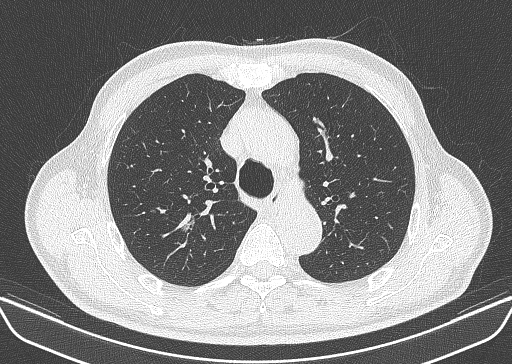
Chest CT, axial slice at the level of the upper lung zones, lung window.
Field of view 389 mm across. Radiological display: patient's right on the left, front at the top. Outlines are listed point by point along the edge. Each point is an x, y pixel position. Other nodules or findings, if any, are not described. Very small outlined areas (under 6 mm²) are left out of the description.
Findings: There is a nodule within the upper right lung, with aerated lung around it, posteriorly, measuring about 16 by 14 mm on this slice. Outline: (188, 213) (193, 216) (194, 222) (196, 225) (192, 228) (190, 232) (187, 230) (184, 232) (180, 230) (178, 226) (180, 223) (180, 220) (184, 218) (186, 214).
Summary: Suspicious for primary lung cancer.